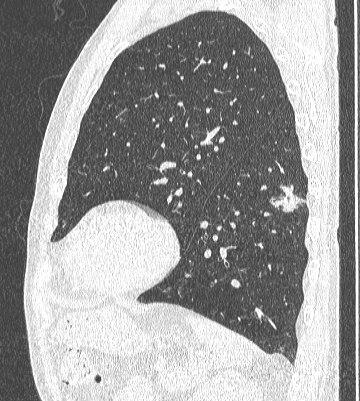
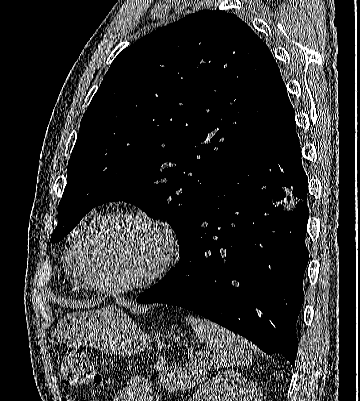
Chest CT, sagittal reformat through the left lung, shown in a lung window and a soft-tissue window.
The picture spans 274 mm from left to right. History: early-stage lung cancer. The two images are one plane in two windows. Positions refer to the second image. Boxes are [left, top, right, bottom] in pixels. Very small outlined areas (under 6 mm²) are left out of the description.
Description: This plane shows a solid nodule in the mid left lung, surrounded by aerated lung, toward the back, about 24 x 21 mm. It lies within [277, 183, 301, 212].
IMPRESSION: In keeping with the known early-stage lung cancer.